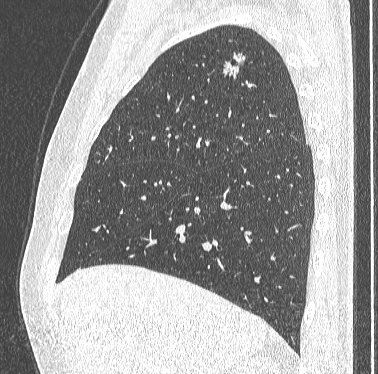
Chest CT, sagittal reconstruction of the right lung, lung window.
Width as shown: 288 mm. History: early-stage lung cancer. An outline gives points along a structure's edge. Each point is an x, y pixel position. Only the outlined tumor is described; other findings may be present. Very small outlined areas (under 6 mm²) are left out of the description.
There is a nodule in the upper right lung, surrounded by aerated lung, measuring about 2.5 x 1.7 cm on this plane. Its outline runs through 235,51 242,51 247,61 245,65 238,71 237,74 238,78 236,80 232,78 226,78 222,70 222,64 224,64 228,58 232,58. This is the known early-stage lung cancer.